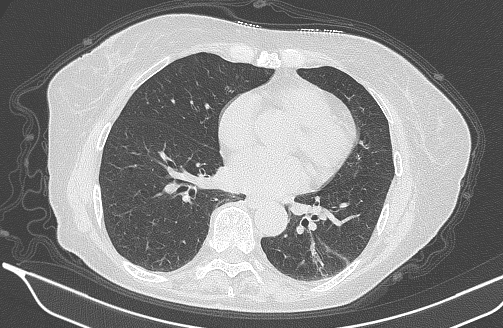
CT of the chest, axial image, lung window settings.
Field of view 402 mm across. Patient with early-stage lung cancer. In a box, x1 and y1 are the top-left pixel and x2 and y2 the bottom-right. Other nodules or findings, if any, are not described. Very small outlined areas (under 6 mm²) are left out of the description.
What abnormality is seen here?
The outlined tumor is cut in two separate parts on this slice. The tumor lies within the left lung, with aerated lung around it, toward the back. Part 1 measures about 17 x 10 mm. Part 2 measures about 5 by 5 mm. In keeping with the known early-stage lung cancer.
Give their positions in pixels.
Part 1. It lies within x1=311 y1=249 x2=324 y2=268. Part 2. Its bounding box is x1=323 y1=250 x2=328 y2=255.